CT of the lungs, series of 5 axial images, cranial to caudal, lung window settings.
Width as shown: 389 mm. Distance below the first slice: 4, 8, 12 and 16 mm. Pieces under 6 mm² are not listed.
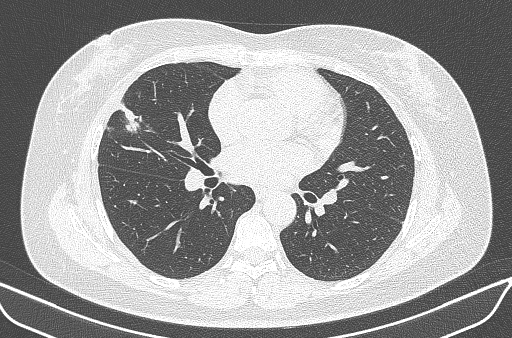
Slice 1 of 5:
There is a solid nodule within the mid right lung, with aerated lung around it, anteriorly, measuring about 1.9 x 1.6 cm on this slice.
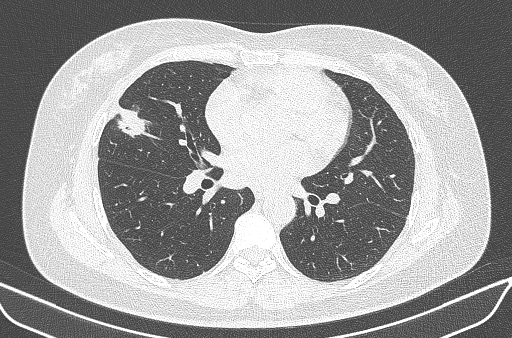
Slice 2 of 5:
It measures about 2.3 x 1.9 cm on this slice.
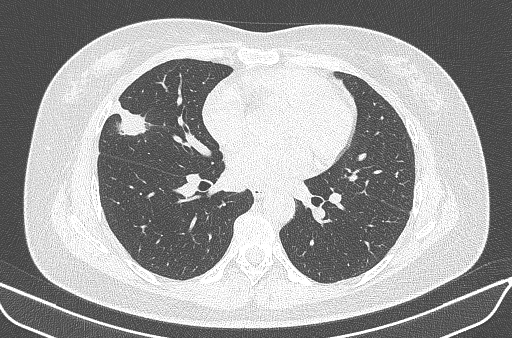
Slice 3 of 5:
The solid nodule measures about 2.4 x 2.1 cm here.
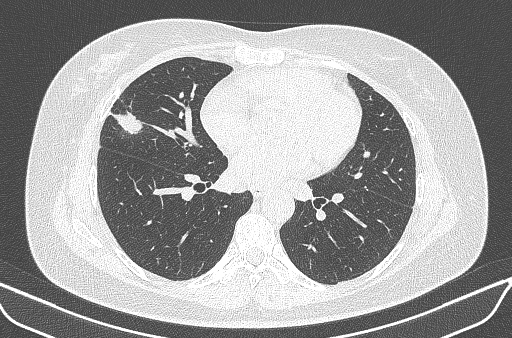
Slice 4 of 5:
The solid nodule measures about 22 x 16 mm here.
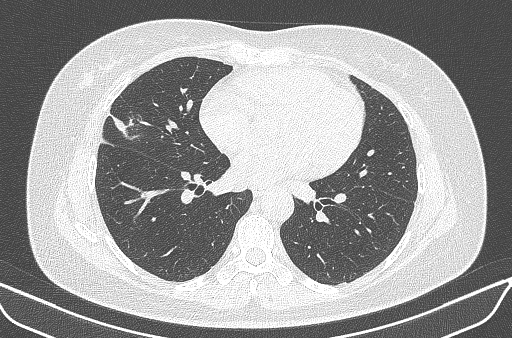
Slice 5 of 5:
At this level it is about 1.6 x 1.2 cm.
Conclusion: Solid nodule measuring 2.4 x 2.1 cm on its widest slice and 22 mm from top to bottom, volume about 4.7 mL. Suspicious for primary lung cancer.